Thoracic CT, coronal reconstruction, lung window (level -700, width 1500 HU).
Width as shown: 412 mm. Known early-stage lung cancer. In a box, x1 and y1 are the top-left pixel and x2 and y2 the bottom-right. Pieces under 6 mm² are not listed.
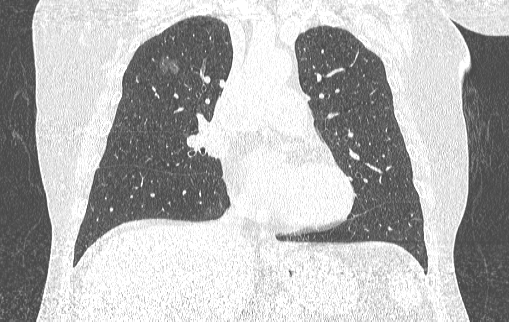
There is a ground-glass nodule in the upper right lung, surrounded by aerated lung, measuring about 2.0 x 2.0 cm on this plane. It lies within x1=158 y1=54 x2=181 y2=74. In keeping with the known early-stage lung cancer.